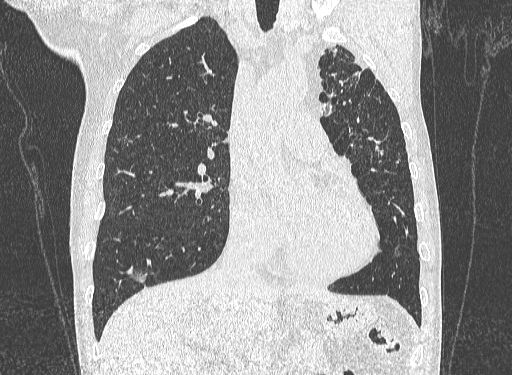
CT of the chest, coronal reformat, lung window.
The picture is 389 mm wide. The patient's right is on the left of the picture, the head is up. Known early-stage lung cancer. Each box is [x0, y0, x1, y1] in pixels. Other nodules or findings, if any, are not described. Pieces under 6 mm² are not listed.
A nodule is seen in the lower right lung, surrounded by aerated lung; it measures about 12 x 12 mm here. Position: [133, 270, 147, 282]. In keeping with the known early-stage lung cancer.